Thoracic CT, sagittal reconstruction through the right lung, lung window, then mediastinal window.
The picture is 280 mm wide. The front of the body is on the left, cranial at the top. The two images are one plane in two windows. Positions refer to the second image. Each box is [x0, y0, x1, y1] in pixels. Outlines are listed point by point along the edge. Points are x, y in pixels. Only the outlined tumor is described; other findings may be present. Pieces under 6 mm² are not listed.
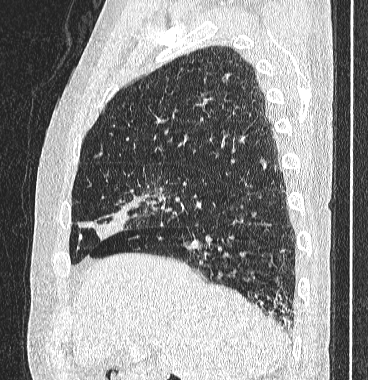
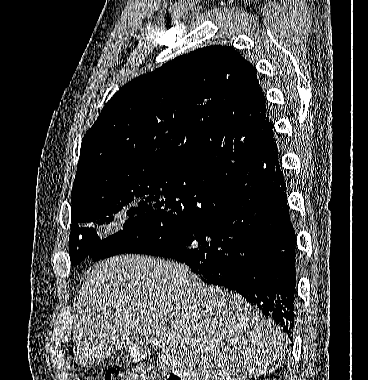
{"findings": "Six separate areas of tumor are outlined on this plane. The tumor lies within the lower right lung, toward the front. Part 1 measures about 1.5 x 1.2 cm. Part 2 measures about 8 by 8 mm. Part 3 measures about 10 x 5 mm. Part 4 measures about 8 by 5 mm. Part 5 measures about 6 by 6 mm. Part 6 measures about 5 x 4 mm. This plane passes near the tumor's edge.", "appearance": "The largest has a median CT number of about 15 HU.", "position": "Part 1. It lies within [117, 211, 130, 227]. Part 2. Its bounding box is [135, 197, 143, 204]. Part 3. Its outline runs through 159,201 162,201 163,204 162,206 159,207 160,211 156,212 155,209 159,207 158,204. Part 4. Its bounding box is [167, 199, 177, 203]. Part 5. It lies within [149, 199, 155, 206]. Part 6. Location on the image: [164, 208, 169, 212]."}